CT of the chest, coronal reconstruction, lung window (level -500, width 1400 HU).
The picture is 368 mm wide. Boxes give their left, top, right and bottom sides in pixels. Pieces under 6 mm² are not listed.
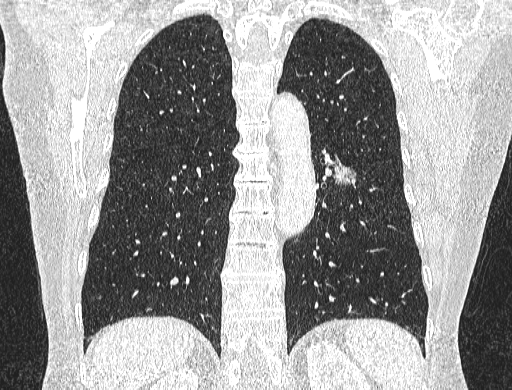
On this image: Nodule within the mid left lung, with aerated lung around it, about 24 x 19 mm in this plane. Location on the image: left=327, top=159, right=355, bottom=188.
IMPRESSION: Suspicious for primary lung cancer.